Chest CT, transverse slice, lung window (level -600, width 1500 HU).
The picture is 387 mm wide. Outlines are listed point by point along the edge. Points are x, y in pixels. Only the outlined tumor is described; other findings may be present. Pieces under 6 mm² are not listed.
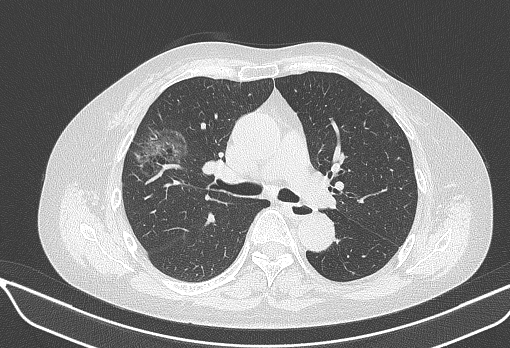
On this image: Mass within the mid right lung, with aerated lung around it, about 4.4 x 3.8 cm in this plane. Outline: 147,126 150,126 159,132 166,129 169,129 175,133 180,132 184,134 187,139 187,148 181,156 179,163 171,167 161,165 157,173 152,176 145,174 135,162 137,153 143,145 141,140 141,132 143,128.
Impression: Concerning for primary lung cancer.